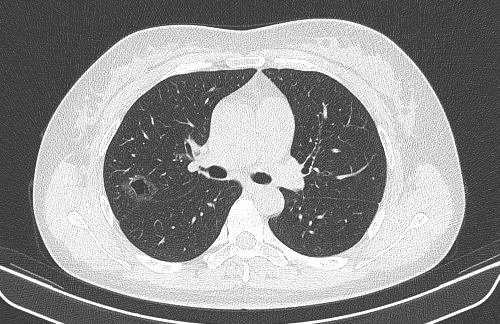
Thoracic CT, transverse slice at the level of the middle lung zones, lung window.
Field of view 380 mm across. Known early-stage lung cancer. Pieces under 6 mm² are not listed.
- Findings: There is a nodule within the mid right lung, with aerated lung around it, measuring about 26 by 18 mm on this slice.
- Impression: This is the known early-stage lung cancer.